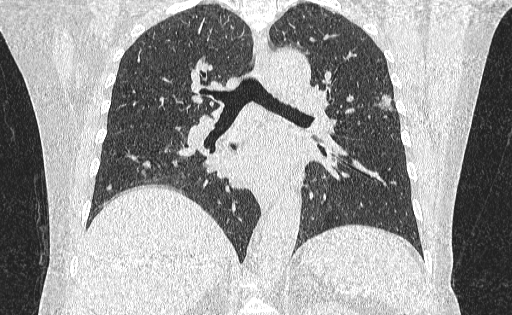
Chest CT, coronal reformatted image, lung window settings.
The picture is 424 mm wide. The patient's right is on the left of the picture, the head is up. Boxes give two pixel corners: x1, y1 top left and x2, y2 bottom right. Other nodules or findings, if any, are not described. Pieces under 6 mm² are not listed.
Solid nodule in the left lung, about 18 by 13 mm in this plane. Its bounding box is x1=378 y1=93 x2=392 y2=113. Primary lung cancer should be considered.